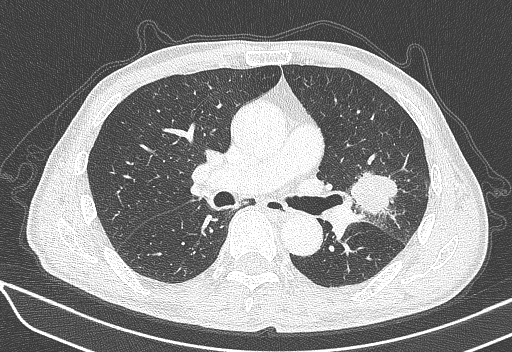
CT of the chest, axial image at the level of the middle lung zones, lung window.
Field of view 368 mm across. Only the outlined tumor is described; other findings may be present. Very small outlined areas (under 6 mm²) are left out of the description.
Description: This slice shows a solid mass in the mid left lung, surrounded by aerated lung, about 3.6 x 3.2 cm.
Summary: Suspicious for primary lung cancer.